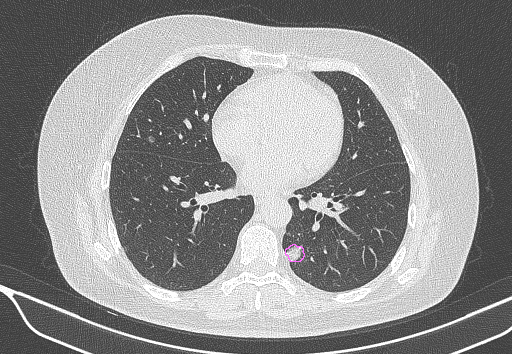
Thoracic CT, axial image, lung window (level -600, width 1600 HU).
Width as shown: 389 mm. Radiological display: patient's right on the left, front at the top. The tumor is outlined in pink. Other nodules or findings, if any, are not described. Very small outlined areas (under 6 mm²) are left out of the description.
FINDINGS: A nodule is seen within the left lung, posteriorly; it measures about 14 by 12 mm here. This slice lies near the upper end of the tumor.